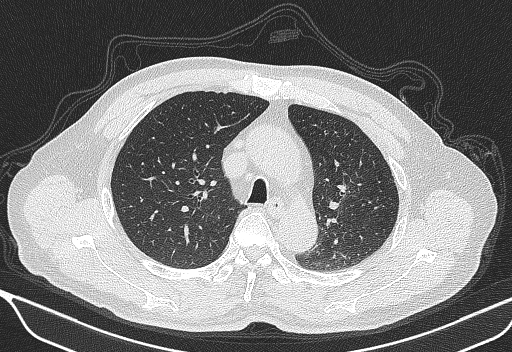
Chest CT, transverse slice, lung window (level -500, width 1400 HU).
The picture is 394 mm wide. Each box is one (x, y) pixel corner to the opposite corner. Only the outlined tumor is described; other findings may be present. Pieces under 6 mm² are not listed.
This slice shows a nodule within the left lung, with aerated lung around it, about 10 x 9 mm. Location on the image: (339, 186) to (349, 198). Suspicious for primary lung cancer.